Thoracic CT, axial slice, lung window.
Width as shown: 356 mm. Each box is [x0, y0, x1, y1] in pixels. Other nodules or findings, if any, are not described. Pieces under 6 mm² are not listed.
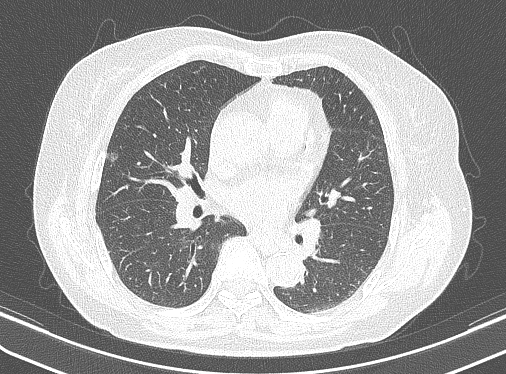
- Findings: A nodule is seen in the right lung; it measures about 9 x 8 mm here.
- Position: Its bounding box is [107, 152, 118, 161].
- Impression: Suspicious for primary lung cancer.